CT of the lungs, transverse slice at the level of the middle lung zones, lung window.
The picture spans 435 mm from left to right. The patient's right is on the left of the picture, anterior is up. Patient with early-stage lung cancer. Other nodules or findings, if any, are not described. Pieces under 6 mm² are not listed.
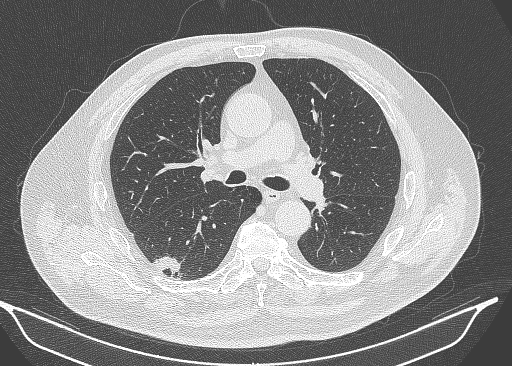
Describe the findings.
There is a solid lesion within the mid right lung, toward the back, measuring about 24 by 15 mm on this slice. In keeping with the known early-stage lung cancer.